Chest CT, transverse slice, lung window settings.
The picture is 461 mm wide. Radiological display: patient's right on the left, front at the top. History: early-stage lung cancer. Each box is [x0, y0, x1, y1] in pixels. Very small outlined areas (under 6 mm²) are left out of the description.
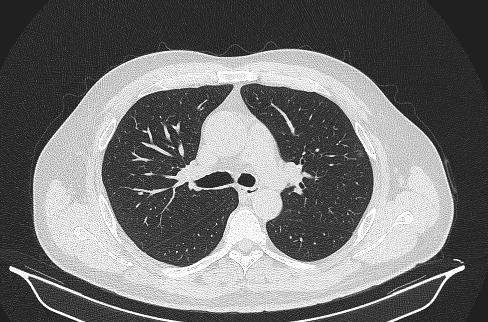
On this image: Nodule in the left lung, about 10 by 8 mm in this plane. Position: [358, 150, 364, 159].
IMPRESSION: In keeping with the known early-stage lung cancer.